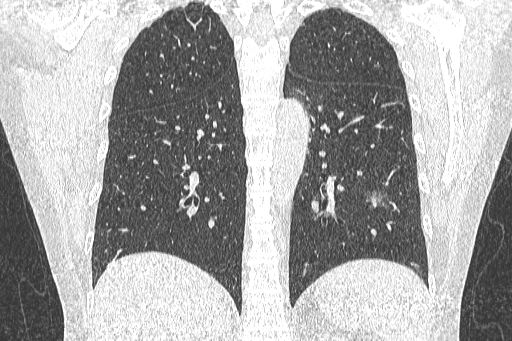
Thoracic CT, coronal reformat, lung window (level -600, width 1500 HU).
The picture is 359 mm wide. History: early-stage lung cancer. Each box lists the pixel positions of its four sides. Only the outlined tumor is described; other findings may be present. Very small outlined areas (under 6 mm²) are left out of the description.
A lesion is seen in the lower left lung, surrounded by aerated lung; it measures about 20 x 16 mm here. Its bounding box is left=364, top=193, right=391, bottom=212. In keeping with the known early-stage lung cancer.